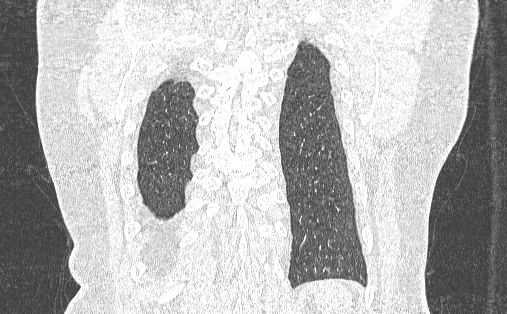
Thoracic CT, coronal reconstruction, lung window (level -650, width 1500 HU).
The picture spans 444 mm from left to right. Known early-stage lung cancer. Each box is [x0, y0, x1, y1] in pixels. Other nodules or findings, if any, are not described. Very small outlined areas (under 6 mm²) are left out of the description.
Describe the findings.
There is a nodule within the mid right lung, measuring about 6 x 5 mm on this plane. Only the margin of the tumor lies in this plane.
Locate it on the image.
It lies within [193, 118, 198, 122].